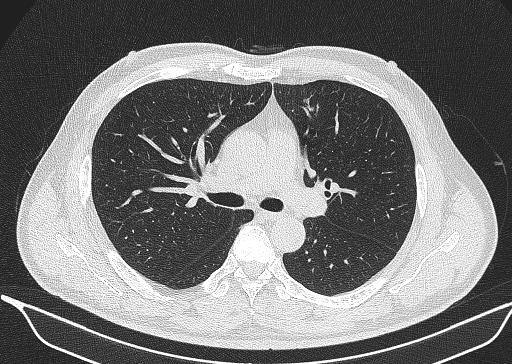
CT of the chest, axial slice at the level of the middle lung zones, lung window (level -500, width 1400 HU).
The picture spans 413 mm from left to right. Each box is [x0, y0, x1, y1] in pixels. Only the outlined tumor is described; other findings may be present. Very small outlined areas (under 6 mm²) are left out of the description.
A nodule is seen within the mid left lung, with aerated lung around it, toward the front; it measures about 8 x 7 mm here. Position: [302, 97, 310, 105]. Concerning for primary lung cancer.